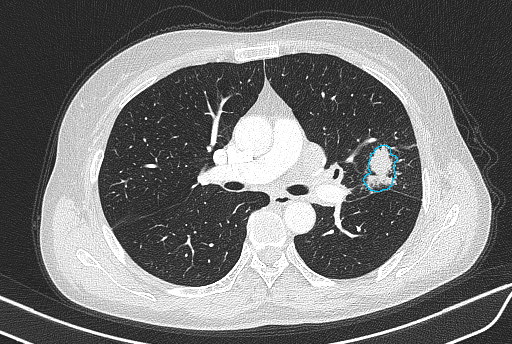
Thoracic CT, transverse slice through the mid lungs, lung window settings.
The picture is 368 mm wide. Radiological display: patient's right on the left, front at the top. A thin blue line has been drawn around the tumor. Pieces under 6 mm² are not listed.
On this image: A mass is seen within the mid left lung, with aerated lung around it; it measures about 34 by 21 mm here.
IMPRESSION: Concerning for primary lung cancer.